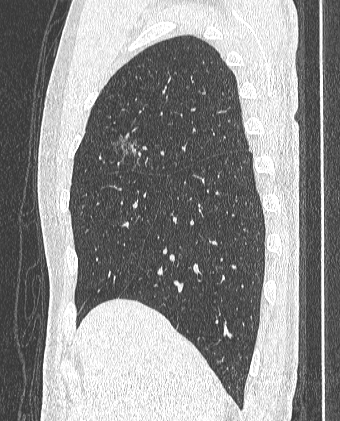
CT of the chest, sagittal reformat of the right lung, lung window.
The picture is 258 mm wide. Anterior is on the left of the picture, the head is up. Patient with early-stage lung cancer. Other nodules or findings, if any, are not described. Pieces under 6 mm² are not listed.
A nodule is seen within the mid right lung, with aerated lung around it, toward the front; it measures about 24 x 19 mm here. This is the known early-stage lung cancer.